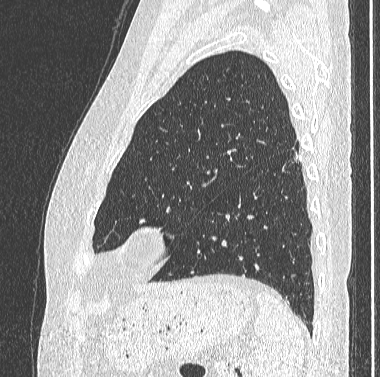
CT of the lungs, sagittal reconstruction through the left lung, lung window settings.
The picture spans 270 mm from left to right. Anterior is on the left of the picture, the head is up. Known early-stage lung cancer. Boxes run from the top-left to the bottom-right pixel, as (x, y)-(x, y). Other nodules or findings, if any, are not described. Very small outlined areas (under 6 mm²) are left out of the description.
This plane shows a nodule within the mid left lung, posteriorly, about 14 by 7 mm. Position: (294, 145)-(301, 162). This is the known early-stage lung cancer.